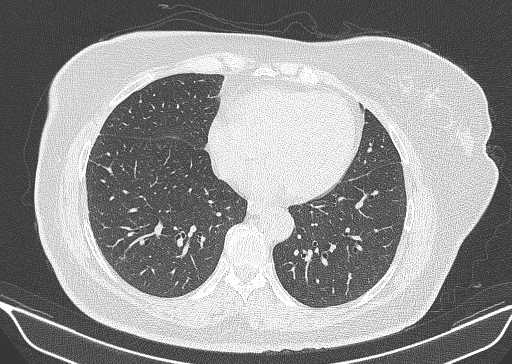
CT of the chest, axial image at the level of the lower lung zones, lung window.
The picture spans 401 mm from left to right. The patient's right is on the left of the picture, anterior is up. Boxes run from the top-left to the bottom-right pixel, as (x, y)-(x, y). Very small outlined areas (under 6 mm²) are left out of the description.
A nodule is seen within the lower right lung, with aerated lung around it, posteriorly; it measures about 8 x 6 mm here. Its bounding box is (119, 254)-(128, 261). Primary lung cancer should be considered.